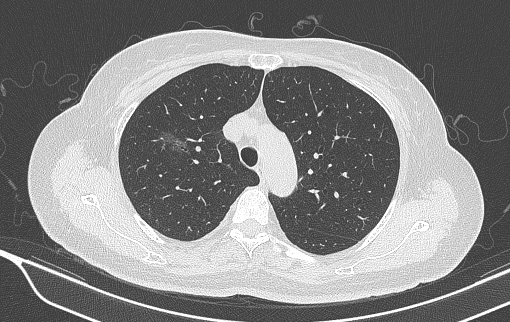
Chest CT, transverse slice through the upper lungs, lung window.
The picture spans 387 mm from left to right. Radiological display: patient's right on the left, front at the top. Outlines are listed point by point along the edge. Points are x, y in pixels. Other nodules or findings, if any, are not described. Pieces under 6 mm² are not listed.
This slice shows a nodule in the upper right lung, surrounded by aerated lung, about 2.4 x 1.7 cm. Outline: 167,129 177,130 177,133 175,135 178,137 179,140 180,139 184,140 184,143 187,146 186,150 183,150 181,153 178,153 176,150 170,150 159,140 159,137 161,134 165,133. Suspicious for primary lung cancer.